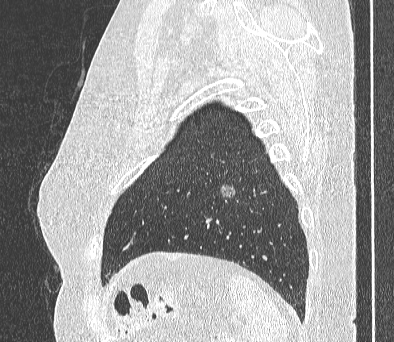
CT of the chest, sagittal reformat of the left lung, lung window settings.
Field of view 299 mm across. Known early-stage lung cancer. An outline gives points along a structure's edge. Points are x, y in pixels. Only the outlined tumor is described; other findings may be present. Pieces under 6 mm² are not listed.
{"findings": "A nodule is seen within the left lung, with aerated lung around it; it measures about 16 x 12 mm here.", "position": "(226, 183) (229, 183) (234, 188) (234, 196) (232, 198) (229, 196) (227, 199) (227, 203) (226, 198) (221, 194) (220, 191) (220, 187) (222, 184).", "impression": "In keeping with the known early-stage lung cancer."}